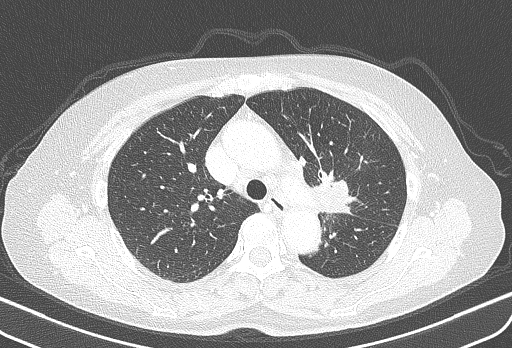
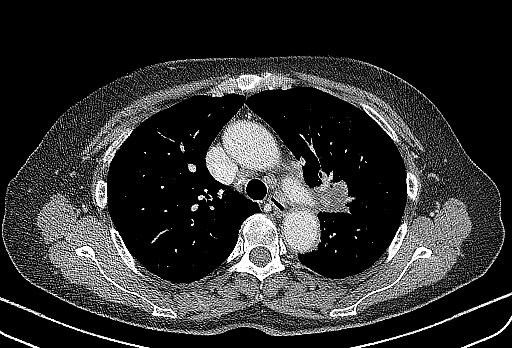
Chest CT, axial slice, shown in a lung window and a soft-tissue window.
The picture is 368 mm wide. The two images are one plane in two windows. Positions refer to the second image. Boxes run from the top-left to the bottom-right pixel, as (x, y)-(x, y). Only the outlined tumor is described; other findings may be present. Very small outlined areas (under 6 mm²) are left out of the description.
This slice shows a solid mass within the upper left lung, about 32 x 27 mm. It has a median attenuation of about 35 HU. Position: (312, 181)-(351, 215). Suspicious for primary lung cancer.